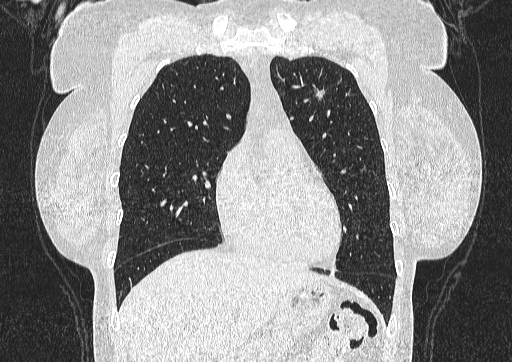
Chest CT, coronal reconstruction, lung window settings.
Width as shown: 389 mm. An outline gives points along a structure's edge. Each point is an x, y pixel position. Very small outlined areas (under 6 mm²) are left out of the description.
Findings: A nodule is seen within the upper left lung, with aerated lung around it; it measures about 14 by 12 mm here. Its edge follows (315, 86) (324, 86) (327, 88) (327, 94) (324, 96) (324, 99) (322, 99) (320, 102) (317, 102) (314, 98).
IMPRESSION: Concerning for primary lung cancer.